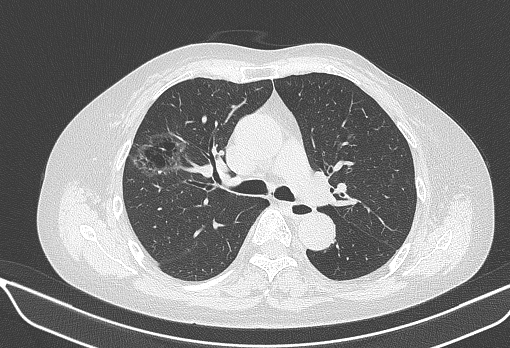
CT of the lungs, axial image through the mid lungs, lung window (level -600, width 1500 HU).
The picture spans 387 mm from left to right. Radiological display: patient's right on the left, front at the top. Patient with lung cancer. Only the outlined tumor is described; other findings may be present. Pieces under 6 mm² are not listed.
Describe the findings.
Mass within the mid right lung, with aerated lung around it, about 43 by 34 mm in this plane. In keeping with the known lung cancer.